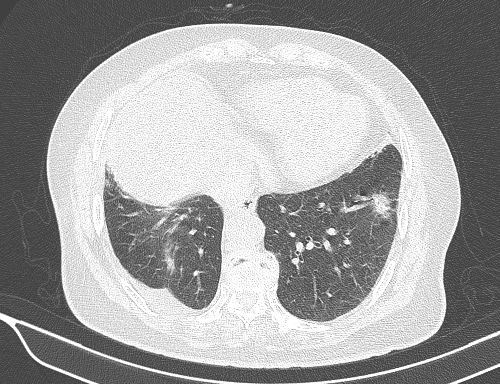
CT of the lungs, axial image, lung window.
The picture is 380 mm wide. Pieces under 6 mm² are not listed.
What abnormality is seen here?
Solid nodule within the lower left lung, with aerated lung around it, about 20 by 13 mm in this plane. Concerning for primary lung cancer.